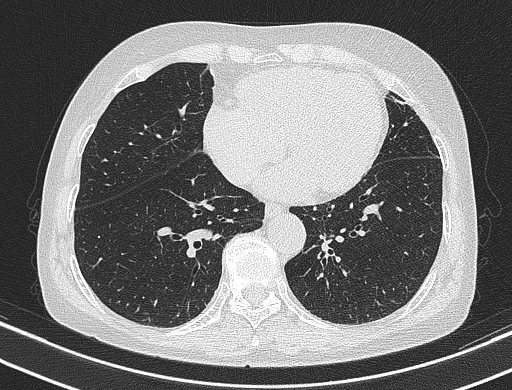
Thoracic CT, series of 7 axial images, cranial to caudal, lung window (level -500, width 1400 HU).
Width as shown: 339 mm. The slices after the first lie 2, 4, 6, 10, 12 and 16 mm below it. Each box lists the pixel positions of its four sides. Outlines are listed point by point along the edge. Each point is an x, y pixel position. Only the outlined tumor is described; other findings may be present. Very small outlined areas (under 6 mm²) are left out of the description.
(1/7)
A nodule is seen within the lower left lung; it measures about 11 by 8 mm here. Location on the image: left=320, top=233, right=334, bottom=242.
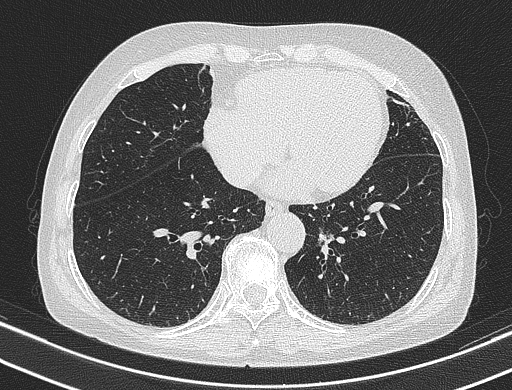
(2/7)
A nodule is seen in the lower left lung, surrounded by aerated lung; it measures about 14 x 12 mm here. Location on the image: left=316, top=227, right=335, bottom=242.
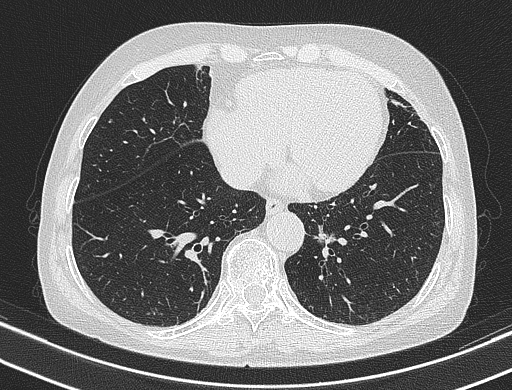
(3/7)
At this level it is about 16 x 14 mm. Its bounding box is left=314, top=225, right=337, bottom=244.
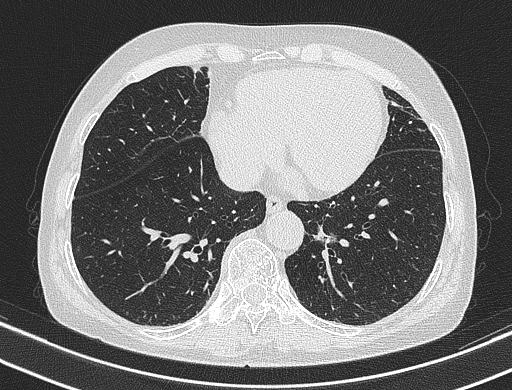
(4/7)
At this level it is about 18 by 13 mm. Its outline runs through (319, 224) (322, 224) (323, 233) (333, 232) (334, 234) (338, 235) (338, 240) (333, 242) (321, 242) (318, 240) (314, 240) (313, 236) (318, 232) (317, 228).
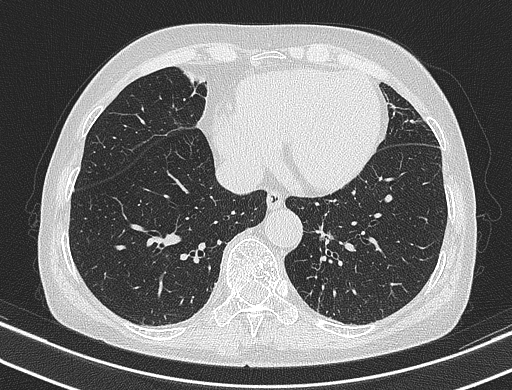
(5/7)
The nodule measures about 1.4 x 1.0 cm here. It lies within left=317, top=226, right=334, bottom=242.
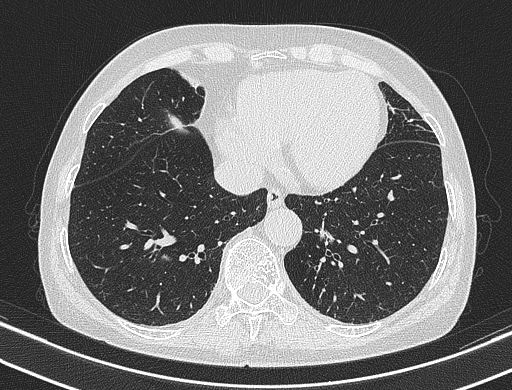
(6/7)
At this level it is about 14 x 8 mm. Location on the image: left=319, top=228, right=336, bottom=242.
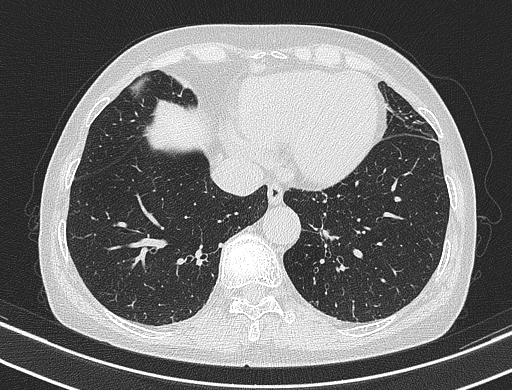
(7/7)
The nodule measures about 13 x 9 mm here. It lies within left=321, top=225, right=336, bottom=239.
Impression: The nodule measures 16 by 14 mm at its widest and spans 20 mm craniocaudally. Concerning for primary lung cancer.